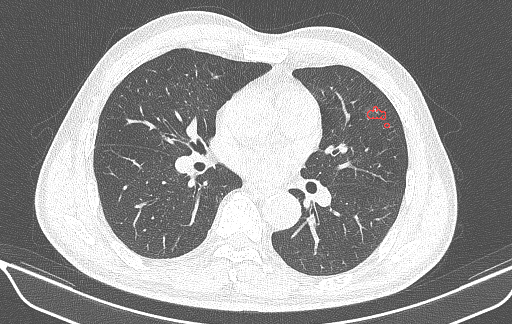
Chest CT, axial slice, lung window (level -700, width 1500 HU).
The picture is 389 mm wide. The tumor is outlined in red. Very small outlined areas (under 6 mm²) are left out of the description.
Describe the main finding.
There is a nodule in the mid left lung, surrounded by aerated lung, toward the front, measuring about 13 x 9 mm on this slice. This slice lies near the lower end of the tumor.